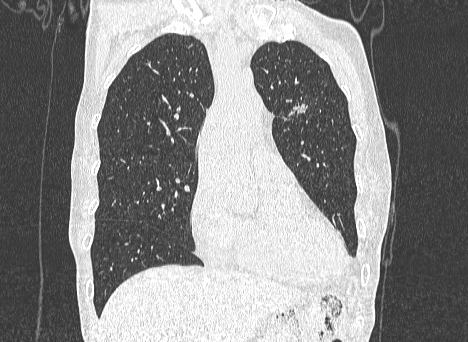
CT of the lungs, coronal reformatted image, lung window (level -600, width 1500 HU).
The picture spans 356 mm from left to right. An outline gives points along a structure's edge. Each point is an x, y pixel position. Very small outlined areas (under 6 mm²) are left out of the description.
Description: This plane shows a nodule within the left lung, with aerated lung around it, about 13 by 11 mm. Its edge follows 295,104 308,104 309,108 308,114 298,114 294,110.
IMPRESSION: Concerning for primary lung cancer.